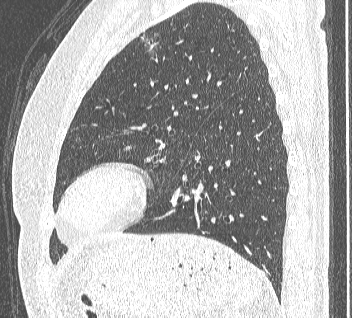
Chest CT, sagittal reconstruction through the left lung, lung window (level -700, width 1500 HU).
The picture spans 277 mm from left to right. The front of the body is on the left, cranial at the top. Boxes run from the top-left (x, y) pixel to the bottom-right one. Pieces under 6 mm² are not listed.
- Findings: A nodule is seen within the upper left lung, with aerated lung around it, toward the front; it measures about 21 x 16 mm here.
- Position: (142, 32) to (162, 54).
- Impression: Concerning for primary lung cancer.